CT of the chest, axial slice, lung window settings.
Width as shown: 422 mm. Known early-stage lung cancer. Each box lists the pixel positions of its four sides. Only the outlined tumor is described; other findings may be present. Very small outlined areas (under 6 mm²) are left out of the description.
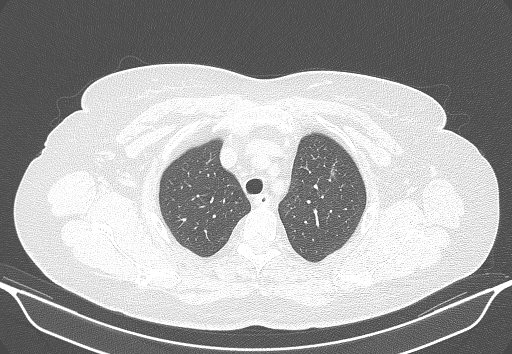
FINDINGS: This slice shows a nodule in the upper left lung, surrounded by aerated lung, about 9 by 6 mm. Location on the image: left=331, top=168, right=337, bottom=177.
Impression: In keeping with the known early-stage lung cancer.